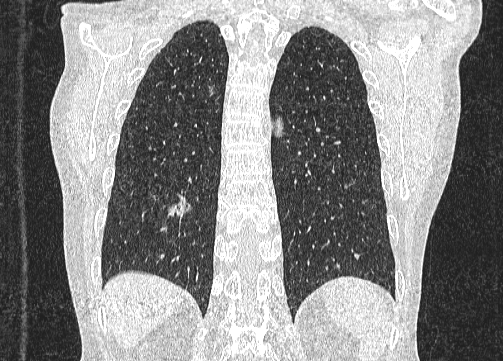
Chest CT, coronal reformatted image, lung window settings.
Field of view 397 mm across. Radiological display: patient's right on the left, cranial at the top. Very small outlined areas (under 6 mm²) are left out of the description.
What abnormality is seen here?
Nodule in the lower right lung, surrounded by aerated lung, about 22 by 17 mm in this plane. Primary lung cancer should be considered.